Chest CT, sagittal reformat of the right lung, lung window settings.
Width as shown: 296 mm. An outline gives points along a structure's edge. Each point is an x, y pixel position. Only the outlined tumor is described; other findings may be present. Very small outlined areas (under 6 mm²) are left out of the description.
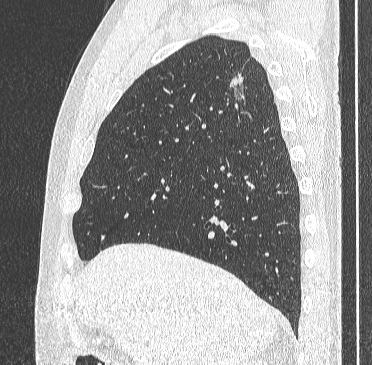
{"findings": "There is a nodule within the upper right lung, with aerated lung around it, toward the back, measuring about 2.3 x 1.2 cm on this plane.", "position": "Its outline runs through (237, 74) (243, 78) (244, 92) (242, 96) (242, 101) (236, 102) (234, 92) (231, 87) (231, 81) (232, 78) (234, 78).", "impression": "Primary lung cancer should be considered."}